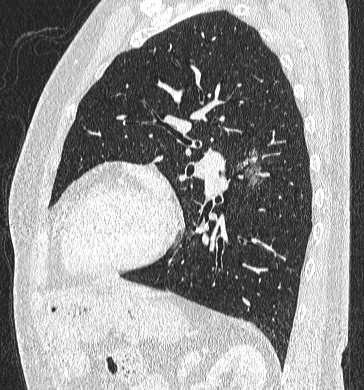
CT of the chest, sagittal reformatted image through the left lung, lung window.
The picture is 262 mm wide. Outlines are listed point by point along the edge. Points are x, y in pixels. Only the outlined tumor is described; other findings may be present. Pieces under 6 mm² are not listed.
Nodule in the mid left lung, surrounded by aerated lung, posteriorly, about 2.6 x 1.8 cm in this plane. Outline: 252,150 255,150 262,157 261,162 258,163 259,165 258,178 255,185 249,185 249,178 247,176 244,176 237,169 238,164 244,158 244,153 251,152. Concerning for primary lung cancer.